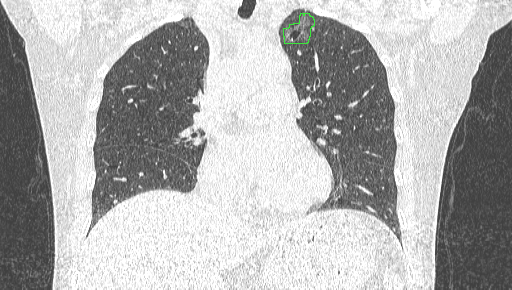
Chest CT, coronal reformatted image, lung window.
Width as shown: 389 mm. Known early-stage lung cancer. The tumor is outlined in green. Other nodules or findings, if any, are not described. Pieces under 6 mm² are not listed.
Findings: Nodule in the upper left lung, about 2.8 x 2.0 cm in this plane.
Impression: This is the known early-stage lung cancer.